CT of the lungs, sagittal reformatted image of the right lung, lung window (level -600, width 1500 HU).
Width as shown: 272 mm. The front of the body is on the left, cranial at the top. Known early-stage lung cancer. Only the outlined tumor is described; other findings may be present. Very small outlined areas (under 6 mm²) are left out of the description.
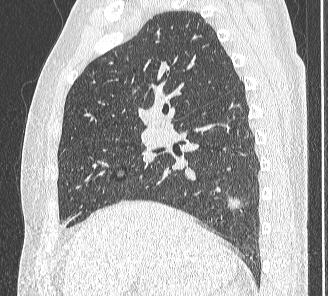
Findings: Nodule in the lower right lung, surrounded by aerated lung, posteriorly, about 1.6 x 1.4 cm in this plane.
Impression: This is the known early-stage lung cancer.